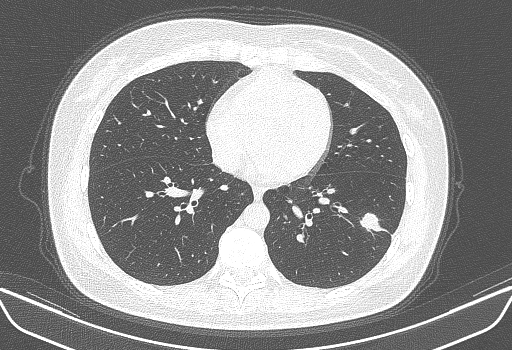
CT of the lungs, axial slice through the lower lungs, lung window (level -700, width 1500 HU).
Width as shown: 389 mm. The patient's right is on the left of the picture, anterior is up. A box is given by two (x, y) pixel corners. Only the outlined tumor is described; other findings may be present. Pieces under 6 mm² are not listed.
Description: This slice shows a solid nodule within the lower left lung, with aerated lung around it, toward the back, about 1.9 x 1.6 cm. Its bounding box is (359, 212)-(381, 233).
Summary: Suspicious for primary lung cancer.